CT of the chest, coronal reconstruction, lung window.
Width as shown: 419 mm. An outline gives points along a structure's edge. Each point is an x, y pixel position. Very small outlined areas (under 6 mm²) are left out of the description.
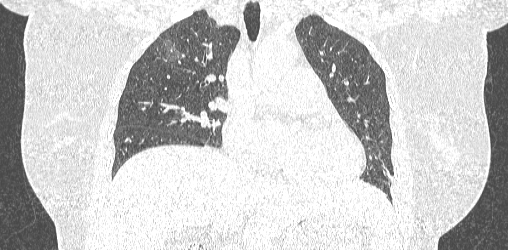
Nodule in the upper right lung, surrounded by aerated lung, about 25 by 16 mm in this plane. Outline: (168, 39) (172, 45) (174, 44) (177, 46) (177, 49) (180, 51) (182, 55) (188, 56) (188, 58) (186, 60) (184, 58) (181, 61) (175, 60) (171, 62) (166, 57) (163, 56) (163, 53) (165, 51) (164, 42) (167, 41). Primary lung cancer should be considered.